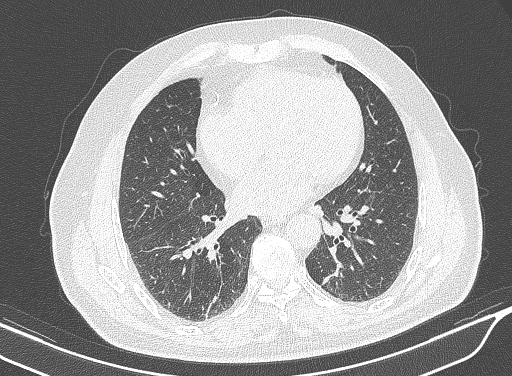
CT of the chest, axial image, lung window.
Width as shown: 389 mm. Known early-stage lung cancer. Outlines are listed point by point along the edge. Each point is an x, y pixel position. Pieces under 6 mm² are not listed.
On this image: There is a nodule within the lower left lung, with aerated lung around it, posteriorly, measuring about 13 x 8 mm on this slice. This slice lies near the lower end of the tumor. Its edge follows (335, 260) (339, 260) (341, 262) (340, 264) (341, 270) (337, 275) (333, 273) (335, 270) (335, 265) (333, 262).